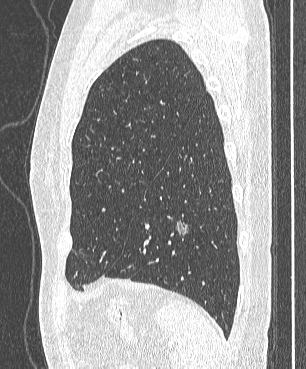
Chest CT, sagittal reformatted image through the left lung, lung window.
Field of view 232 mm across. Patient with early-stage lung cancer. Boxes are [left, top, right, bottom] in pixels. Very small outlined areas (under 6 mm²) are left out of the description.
Nodule in the lower left lung, surrounded by aerated lung, about 1.6 x 1.2 cm in this plane. Location on the image: [175, 218, 188, 236]. This is the known early-stage lung cancer.